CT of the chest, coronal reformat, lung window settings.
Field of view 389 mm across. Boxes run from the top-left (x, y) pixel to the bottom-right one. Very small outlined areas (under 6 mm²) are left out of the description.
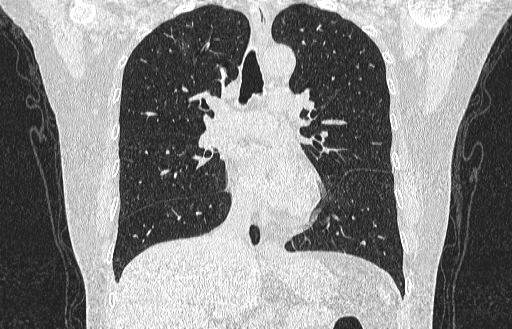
On this image: Nodule within the upper right lung, with aerated lung around it, about 11 x 11 mm in this plane. Location on the image: (178, 42) to (189, 54).
Impression: Concerning for primary lung cancer.